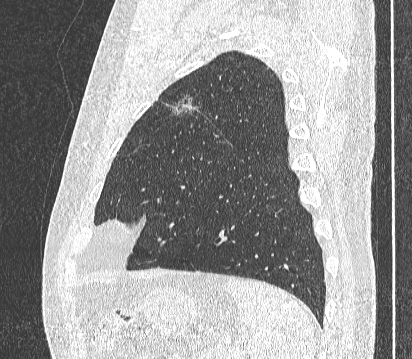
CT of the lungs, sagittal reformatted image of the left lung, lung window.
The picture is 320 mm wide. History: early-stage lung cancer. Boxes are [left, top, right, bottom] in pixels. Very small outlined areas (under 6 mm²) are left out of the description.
This plane shows a lesion within the left lung, with aerated lung around it, about 25 by 20 mm. Location on the image: [166, 98, 197, 120]. In keeping with the known early-stage lung cancer.